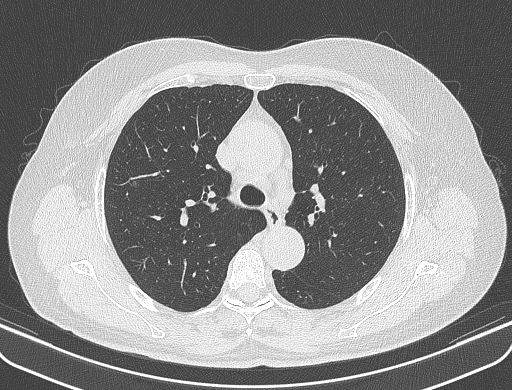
Thoracic CT, 6 axial slices from top to bottom, lung window settings.
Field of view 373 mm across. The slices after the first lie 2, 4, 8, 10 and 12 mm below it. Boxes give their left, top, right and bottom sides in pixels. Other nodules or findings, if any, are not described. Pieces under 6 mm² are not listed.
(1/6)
A nodule is seen within the upper right lung, with aerated lung around it; it measures about 10 x 8 mm here. This slice lies near the upper end of the tumor. Its bounding box is left=130, top=177, right=139, bottom=188.
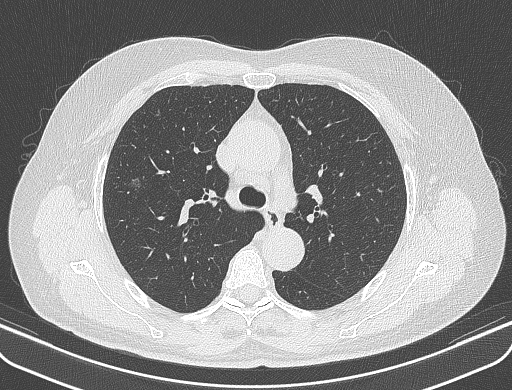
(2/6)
It measures about 12 x 11 mm on this slice. Its bounding box is left=129, top=176, right=143, bottom=192.
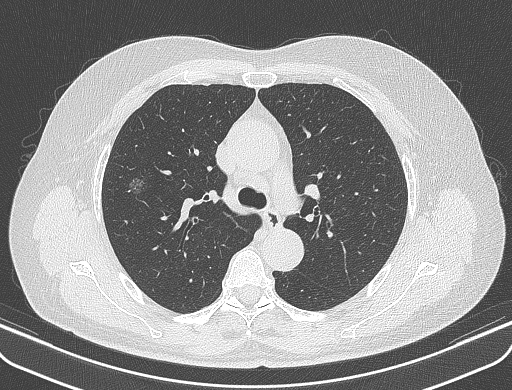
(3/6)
It measures about 13 x 11 mm on this slice. Its bounding box is left=129, top=177, right=144, bottom=194.
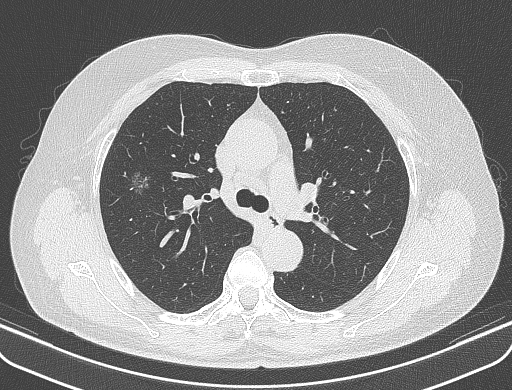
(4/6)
There is a pure ground-glass nodule within the right lung, with aerated lung around it, measuring about 2.0 x 1.7 cm on this slice. Position: left=130, top=172, right=152, bottom=195.
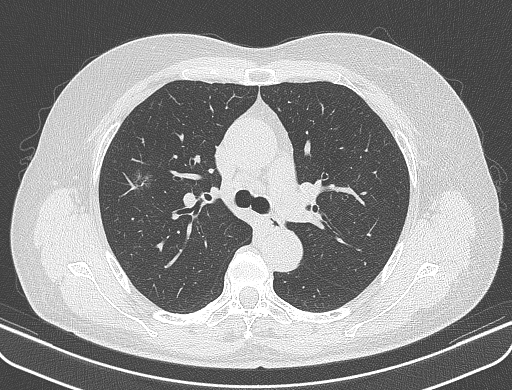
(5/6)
It measures about 19 by 17 mm on this slice. Location on the image: left=131, top=169, right=153, bottom=193.
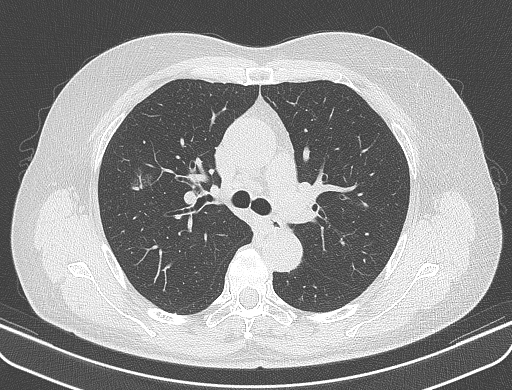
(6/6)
It measures about 18 by 16 mm on this slice. It lies within left=131, top=168, right=152, bottom=191.
IMPRESSION: The ground-glass nodule measures 19 by 17 mm at its widest and spans 19 mm craniocaudally. Suspicious for primary lung cancer.